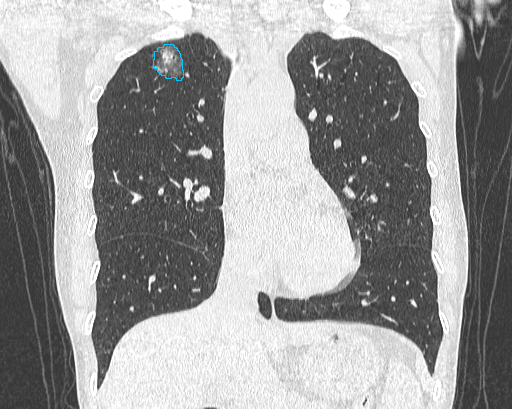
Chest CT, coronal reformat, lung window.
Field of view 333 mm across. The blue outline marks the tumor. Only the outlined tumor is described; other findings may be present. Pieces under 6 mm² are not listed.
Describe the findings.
A nodule is seen in the upper right lung, surrounded by aerated lung; it measures about 25 by 18 mm here. Concerning for primary lung cancer.